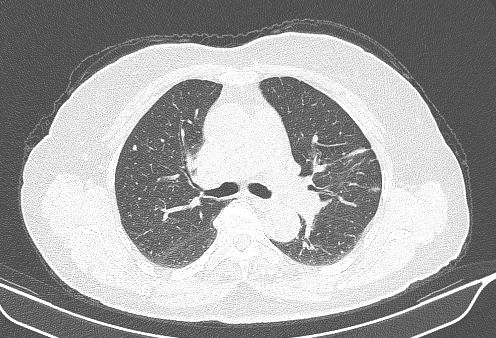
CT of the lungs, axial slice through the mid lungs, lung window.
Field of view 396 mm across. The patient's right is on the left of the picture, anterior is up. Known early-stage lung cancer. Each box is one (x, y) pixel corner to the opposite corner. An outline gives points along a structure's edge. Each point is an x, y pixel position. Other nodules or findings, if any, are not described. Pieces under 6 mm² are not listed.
Two separate areas of tumor are outlined on this slice. The tumor lies within the mid left lung, with aerated lung around it. Part 1 measures about 18 x 8 mm. Part 2 measures about 5 by 5 mm. This slice lies near the upper end of the tumor. Part 1. Its outline runs through 362,151 365,154 363,156 361,155 358,158 356,158 352,162 352,164 349,166 347,164 349,161 349,158 355,153 359,154. Part 2. Location on the image: (356, 164) to (361, 169).